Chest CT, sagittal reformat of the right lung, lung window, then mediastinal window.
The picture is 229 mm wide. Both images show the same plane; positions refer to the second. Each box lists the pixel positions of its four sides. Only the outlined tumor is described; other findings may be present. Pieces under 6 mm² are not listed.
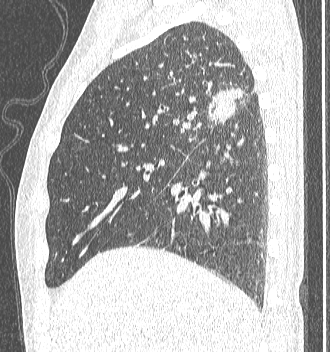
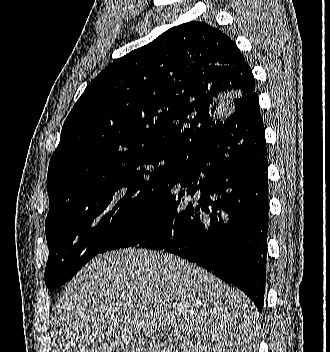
On this image: Solid mass within the right lung, with aerated lung around it, toward the back, about 3.3 x 2.3 cm in this plane. Position: left=205, top=84, right=245, bottom=123.
Conclusion: Primary lung cancer should be considered.